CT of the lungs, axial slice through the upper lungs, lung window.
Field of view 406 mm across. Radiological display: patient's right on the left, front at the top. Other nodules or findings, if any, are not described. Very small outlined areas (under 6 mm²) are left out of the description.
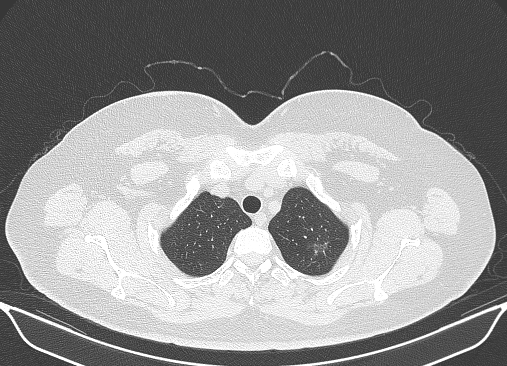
- Findings: This slice shows a nodule within the upper left lung, with aerated lung around it, about 16 x 13 mm.
- Impression: Suspicious for primary lung cancer.